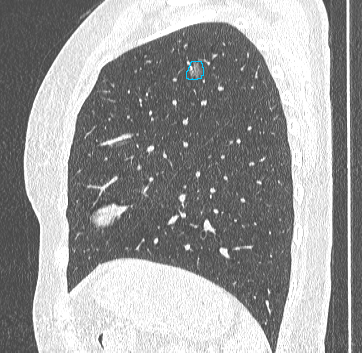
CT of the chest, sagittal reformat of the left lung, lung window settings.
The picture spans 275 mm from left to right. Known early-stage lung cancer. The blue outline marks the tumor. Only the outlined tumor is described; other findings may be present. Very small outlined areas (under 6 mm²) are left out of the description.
- Findings: This plane shows a nodule in the upper left lung, surrounded by aerated lung, about 1.6 x 1.3 cm.
- Impression: In keeping with the known early-stage lung cancer.